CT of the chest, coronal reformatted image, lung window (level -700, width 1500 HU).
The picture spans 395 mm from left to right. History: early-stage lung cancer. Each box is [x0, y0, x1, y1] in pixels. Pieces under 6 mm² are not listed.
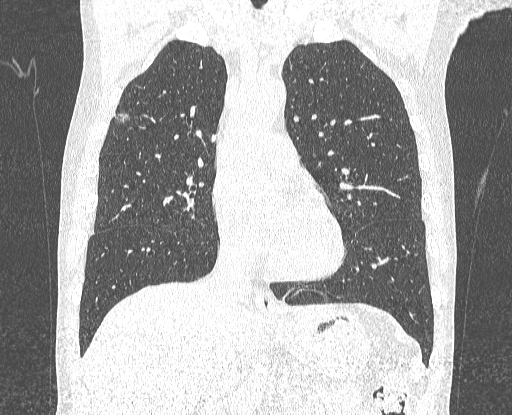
Findings: There is a nodule in the right lung, measuring about 13 by 13 mm on this plane. Its bounding box is [115, 111, 129, 123].
IMPRESSION: This is the known early-stage lung cancer.